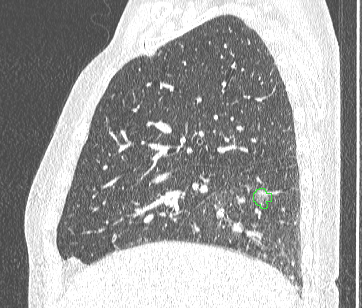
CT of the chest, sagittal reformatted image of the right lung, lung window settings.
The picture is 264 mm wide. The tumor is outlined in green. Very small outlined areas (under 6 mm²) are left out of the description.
{"findings": "There is a nodule in the lower right lung, surrounded by aerated lung, posteriorly, measuring about 14 x 13 mm on this plane.", "impression": "Concerning for primary lung cancer."}